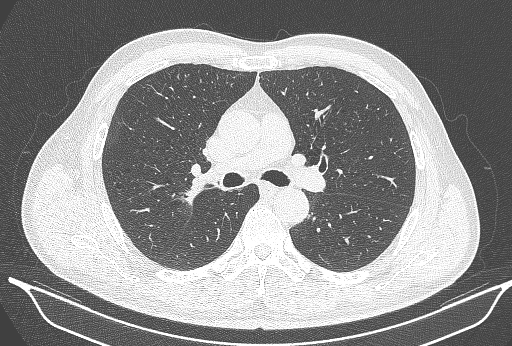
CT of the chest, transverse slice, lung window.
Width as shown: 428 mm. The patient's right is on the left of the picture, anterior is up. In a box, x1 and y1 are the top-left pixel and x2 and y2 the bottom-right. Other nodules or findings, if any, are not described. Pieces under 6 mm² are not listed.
FINDINGS: A solid nodule is seen within the mid right lung, with aerated lung around it; it measures about 16 x 15 mm here. It lies within x1=186 y1=188 x2=202 y2=205.
Summary: Suspicious for primary lung cancer.